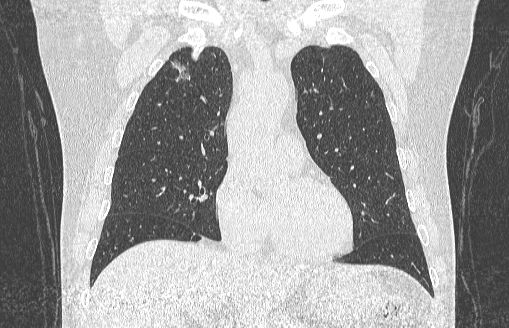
CT of the chest, coronal reformat, lung window settings.
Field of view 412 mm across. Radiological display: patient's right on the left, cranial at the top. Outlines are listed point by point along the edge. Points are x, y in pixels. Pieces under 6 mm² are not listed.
Findings: There is a nodule within the upper right lung, with aerated lung around it, measuring about 21 x 16 mm on this plane. Its edge follows 172,61 178,61 183,66 189,67 188,71 189,76 186,78 185,82 177,82 176,81 176,75 178,73 176,71 173,71 171,65.
Summary: Suspicious for primary lung cancer.